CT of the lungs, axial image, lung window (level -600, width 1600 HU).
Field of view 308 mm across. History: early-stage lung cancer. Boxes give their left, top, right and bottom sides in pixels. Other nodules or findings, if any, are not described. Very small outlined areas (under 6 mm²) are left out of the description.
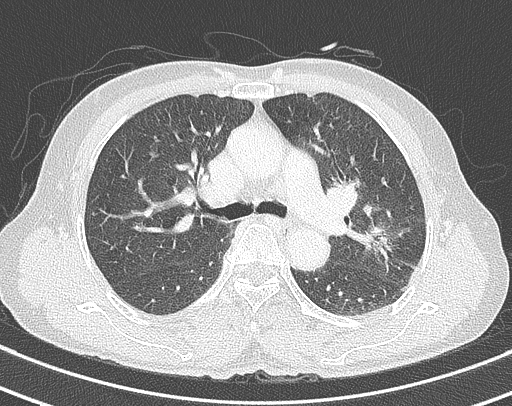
This slice shows a lesion within the left lung, with aerated lung around it, about 25 x 25 mm. Position: left=362, top=220, right=401, bottom=255. This is the known early-stage lung cancer.